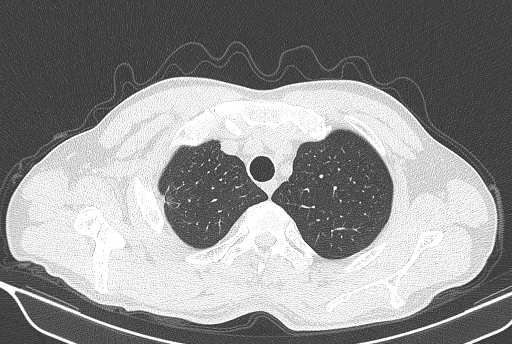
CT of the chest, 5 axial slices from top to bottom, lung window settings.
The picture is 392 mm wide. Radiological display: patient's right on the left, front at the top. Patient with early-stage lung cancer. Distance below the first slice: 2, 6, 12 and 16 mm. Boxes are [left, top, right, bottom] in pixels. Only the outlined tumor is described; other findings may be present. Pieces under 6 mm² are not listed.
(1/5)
The outlined tumor is cut in two separate parts on this slice. The tumor lies within the upper right lung, with aerated lung around it. Part 1 measures about 12 by 9 mm. Part 2 measures about 4 x 3 mm. Part 1. Its bounding box is [167, 193, 179, 207]. Part 2. Position: [166, 188, 168, 191].
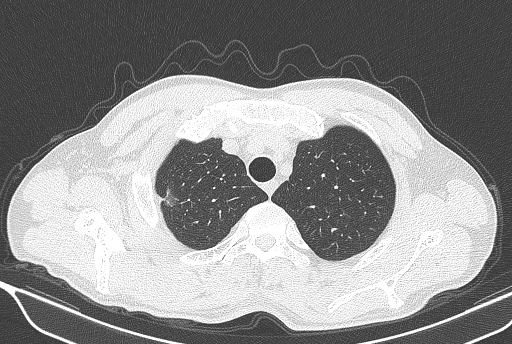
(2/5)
This slice shows a nodule within the upper right lung, with aerated lung around it, about 1.9 x 1.2 cm.
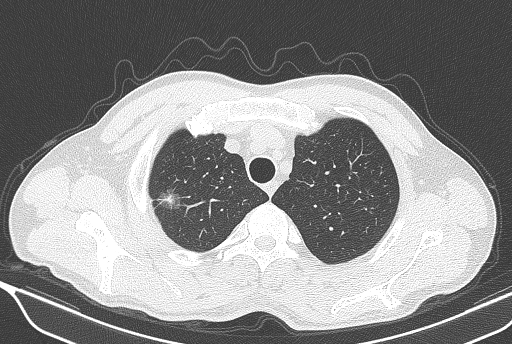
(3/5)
The nodule measures about 2.0 x 1.6 cm here.
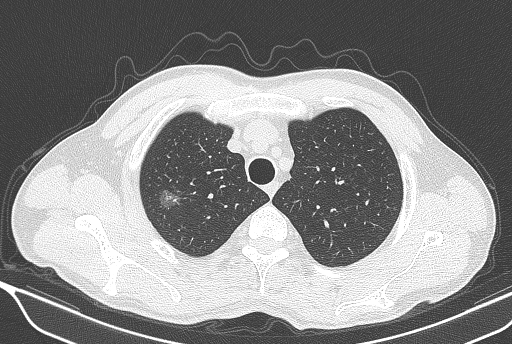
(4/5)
The nodule measures about 1.9 x 1.3 cm here.
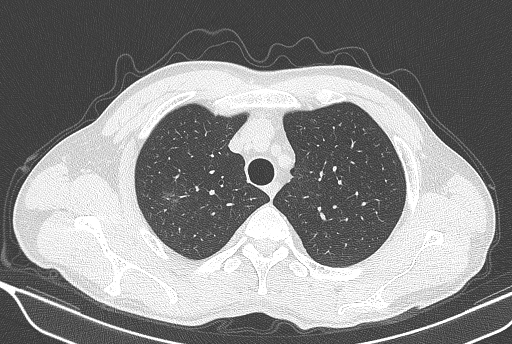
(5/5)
The nodule measures about 12 x 10 mm here. This slice lies near the lower end of the tumor. It lies within [163, 193, 176, 206].
Impression: The nodule measures 20 by 16 mm at its widest and spans 20 mm craniocaudally. This is the known early-stage lung cancer.